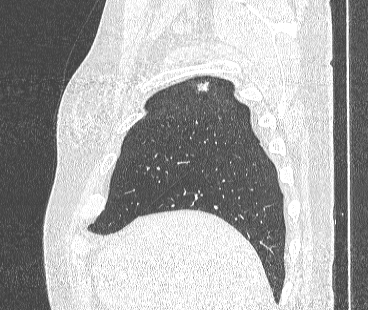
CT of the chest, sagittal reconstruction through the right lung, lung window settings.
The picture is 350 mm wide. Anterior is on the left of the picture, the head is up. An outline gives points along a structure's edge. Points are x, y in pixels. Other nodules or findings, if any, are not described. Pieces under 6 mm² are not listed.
{"findings": "A solid nodule is seen in the right lung, surrounded by aerated lung; it measures about 16 by 12 mm here.", "position": "Its outline runs through (206, 81) (210, 82) (210, 84) (208, 86) (207, 92) (203, 92) (202, 93) (198, 92) (197, 85) (199, 83) (204, 83).", "impression": "Suspicious for primary lung cancer."}